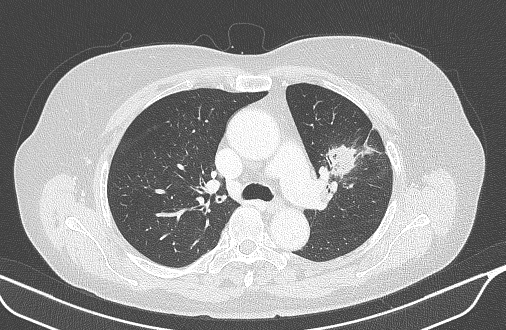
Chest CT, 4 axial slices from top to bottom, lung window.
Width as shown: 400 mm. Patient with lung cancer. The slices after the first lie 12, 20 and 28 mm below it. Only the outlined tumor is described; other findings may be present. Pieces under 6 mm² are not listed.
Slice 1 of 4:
A lesion is seen within the left lung, with aerated lung around it; it measures about 26 x 23 mm here.
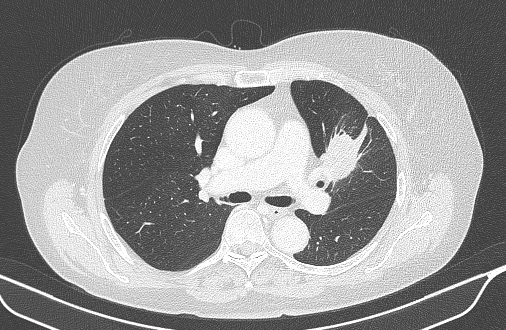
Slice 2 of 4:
This slice shows a solid mass in the left lung, about 36 x 31 mm.
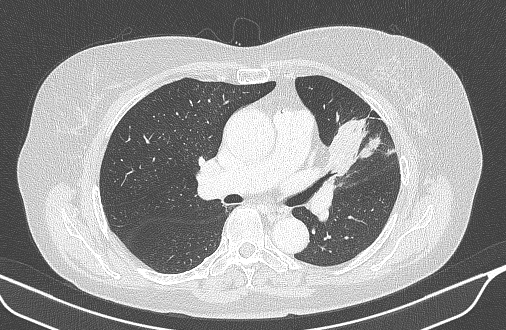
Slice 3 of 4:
There is a solid mass within the mid left lung, measuring about 5.0 x 2.5 cm on this slice.
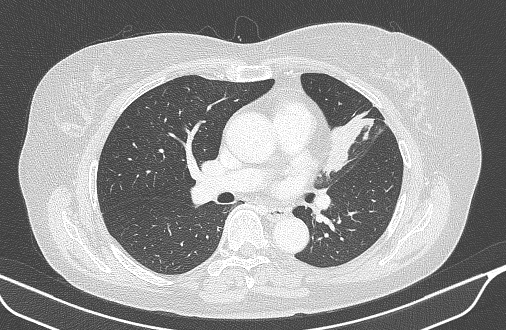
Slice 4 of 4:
It measures about 45 by 17 mm on this slice.
Conclusion: The solid mass measures 5.0 x 2.5 cm at its widest and spans 42 mm craniocaudally. In keeping with the known lung cancer.